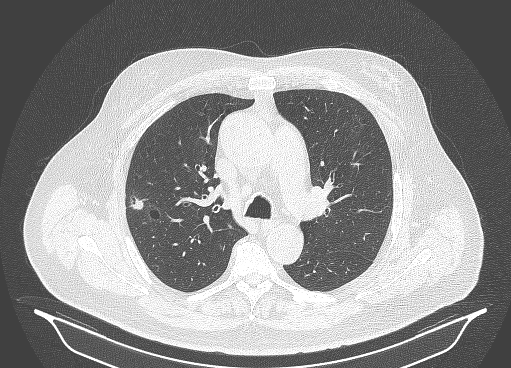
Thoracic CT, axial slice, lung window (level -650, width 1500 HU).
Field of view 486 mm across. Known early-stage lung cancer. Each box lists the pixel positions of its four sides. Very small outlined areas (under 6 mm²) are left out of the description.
- Findings: There is a solid nodule within the right lung, with aerated lung around it, measuring about 1.8 x 1.7 cm on this slice.
- Position: left=129, top=195, right=147, bottom=212.
- Impression: In keeping with the known early-stage lung cancer.